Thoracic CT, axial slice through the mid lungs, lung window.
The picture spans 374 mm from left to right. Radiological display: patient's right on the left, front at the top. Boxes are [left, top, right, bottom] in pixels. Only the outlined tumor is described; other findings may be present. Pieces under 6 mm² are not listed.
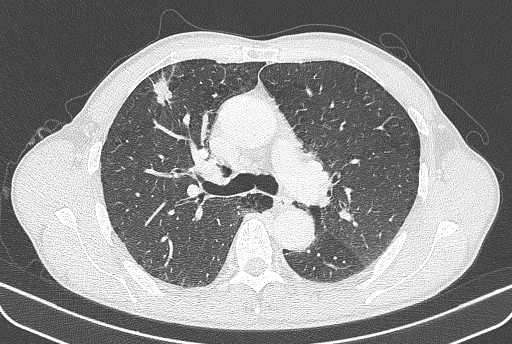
A solid nodule is seen within the mid right lung, with aerated lung around it, toward the front; it measures about 20 by 14 mm here. Its bounding box is [153, 77, 171, 104]. Suspicious for primary lung cancer.